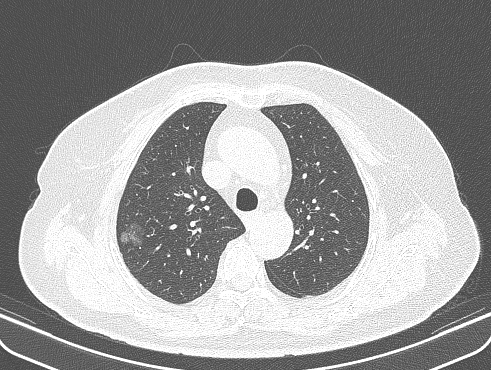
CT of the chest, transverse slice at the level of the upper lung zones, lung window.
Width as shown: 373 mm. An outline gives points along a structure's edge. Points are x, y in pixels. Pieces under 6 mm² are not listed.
FINDINGS: Ground-glass nodule in the upper right lung, surrounded by aerated lung, about 2.0 x 1.9 cm in this plane. Its outline runs through 132,223 142,226 144,230 142,244 137,248 134,247 132,244 125,244 121,240 122,231 128,229.
IMPRESSION: Suspicious for primary lung cancer.